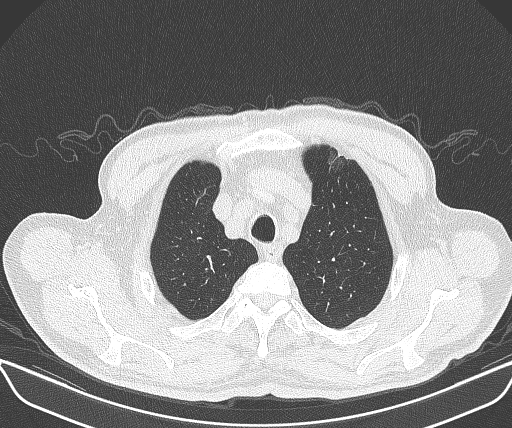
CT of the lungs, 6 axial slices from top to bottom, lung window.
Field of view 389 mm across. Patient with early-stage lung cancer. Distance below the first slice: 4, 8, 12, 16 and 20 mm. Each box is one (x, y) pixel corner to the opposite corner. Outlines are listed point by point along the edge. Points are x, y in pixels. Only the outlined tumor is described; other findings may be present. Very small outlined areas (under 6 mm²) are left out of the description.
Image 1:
A lesion is seen within the upper left lung, anteriorly; it measures about 1.7 x 1.1 cm here. This slice lies near the upper end of the tumor.
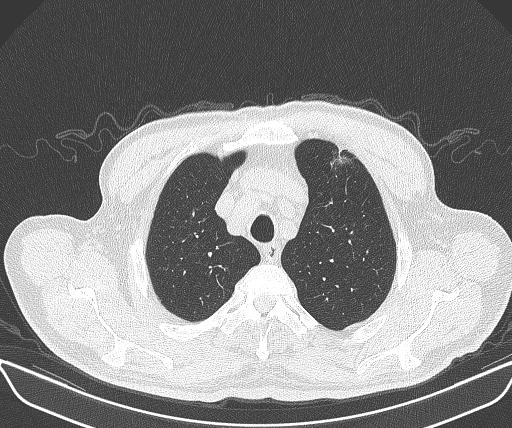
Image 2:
There is a lesion in the upper left lung, surrounded by aerated lung, anteriorly, measuring about 22 x 15 mm on this slice.
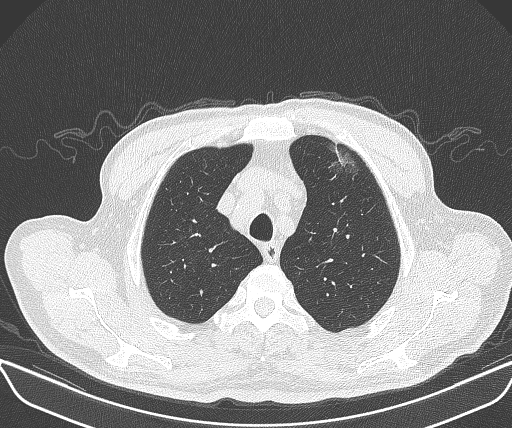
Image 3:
The lesion measures about 30 x 18 mm here.
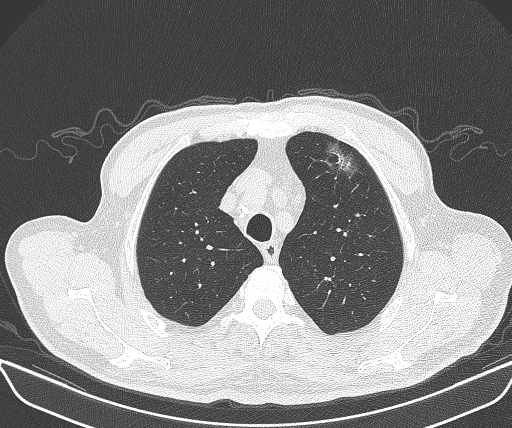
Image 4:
It measures about 31 x 21 mm on this slice.
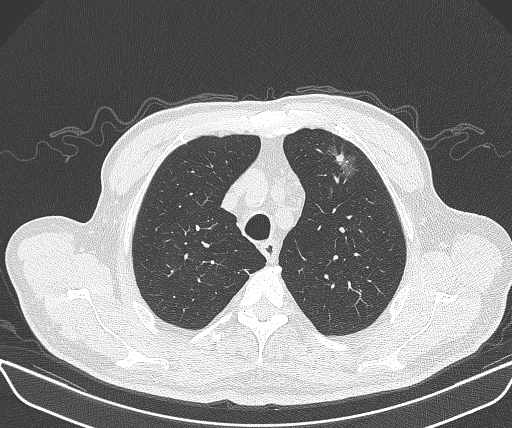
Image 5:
The mass measures about 31 x 20 mm here.
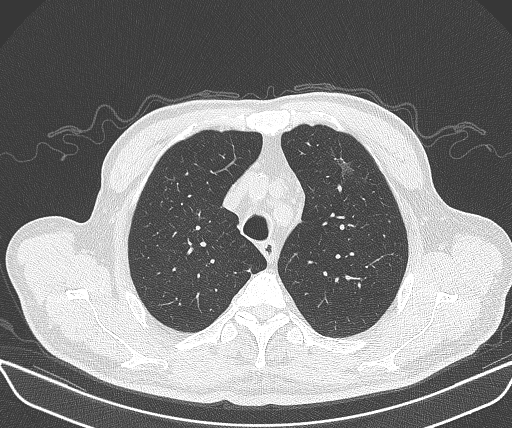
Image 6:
Two separate areas of tumor are outlined on this slice. The tumor lies within the upper left lung, with aerated lung around it, toward the front. Part 1 measures about 2.1 x 1.2 cm. Part 2 measures about 5 by 5 mm. Part 1. Its outline runs through 341,150 344,154 343,158 344,161 346,163 349,162 351,164 350,167 354,170 351,175 349,174 347,176 345,175 342,176 340,174 341,171 336,163 338,160 336,156. Part 2. Position: (330, 150) to (335, 155).
Conclusion: Mass measuring 31 by 21 mm on its widest slice and 26 mm from top to bottom, volume about 5.7 mL. This is the known early-stage lung cancer.